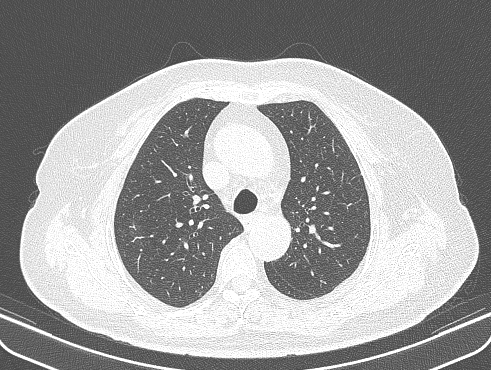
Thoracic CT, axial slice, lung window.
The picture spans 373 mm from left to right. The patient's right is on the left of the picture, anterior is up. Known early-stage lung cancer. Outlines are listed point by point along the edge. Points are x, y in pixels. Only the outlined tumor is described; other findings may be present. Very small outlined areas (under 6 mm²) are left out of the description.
Description: A nodule is seen in the upper right lung, surrounded by aerated lung; it measures about 18 x 16 mm here. Its edge follows 132,223 142,230 138,238 140,242 135,245 132,243 137,238 135,236 136,233 134,231 131,233 133,235 131,238 128,236 124,239 122,237 124,234 127,236 130,233 128,229.
IMPRESSION: This is the known early-stage lung cancer.